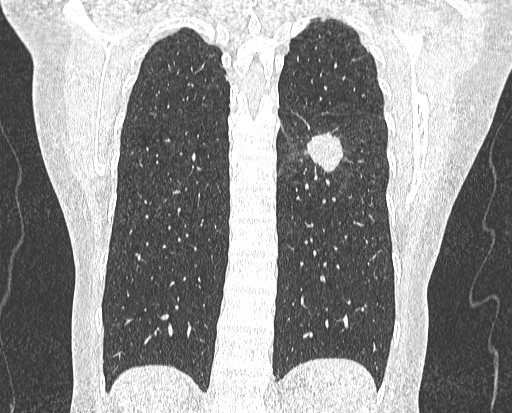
Chest CT, coronal reformatted image, lung window settings.
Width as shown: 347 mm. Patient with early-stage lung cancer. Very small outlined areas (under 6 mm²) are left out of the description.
{"findings": "A solid nodule is seen within the mid left lung, with aerated lung around it; it measures about 28 by 25 mm here.", "impression": "This is the known early-stage lung cancer."}